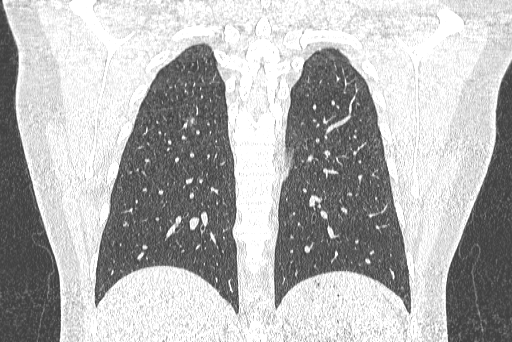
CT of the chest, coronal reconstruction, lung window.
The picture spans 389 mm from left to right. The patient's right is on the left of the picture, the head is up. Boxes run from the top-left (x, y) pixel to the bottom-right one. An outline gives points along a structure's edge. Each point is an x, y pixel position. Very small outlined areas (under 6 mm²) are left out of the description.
Findings: The outlined tumor is cut in two separate parts on this plane. The tumor lies in the mid right lung, surrounded by aerated lung. Part 1 measures about 1.0 x 1.0 cm. Part 2 measures about 6 by 6 mm. Part 1. Its edge follows 187,117 195,118 194,127 192,127 191,125 188,127 185,124. Part 2. Location on the image: (197, 115) to (204, 120).
Impression: Primary lung cancer should be considered.